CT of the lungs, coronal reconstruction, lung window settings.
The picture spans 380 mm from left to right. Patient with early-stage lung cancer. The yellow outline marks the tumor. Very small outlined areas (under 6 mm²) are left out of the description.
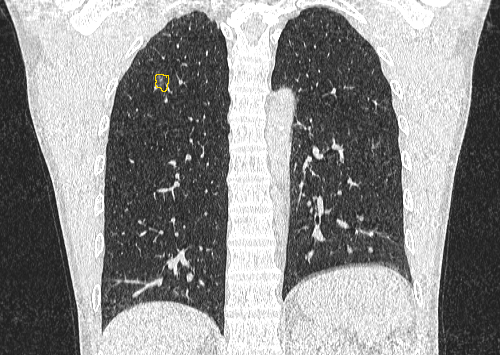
FINDINGS: A nodule is seen within the upper right lung, with aerated lung around it; it measures about 13 by 11 mm here.
Conclusion: This is the known early-stage lung cancer.